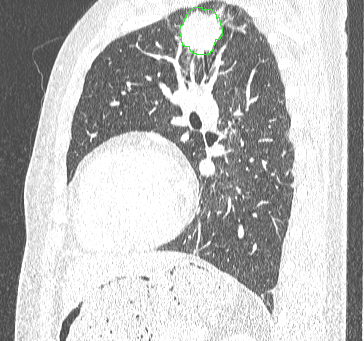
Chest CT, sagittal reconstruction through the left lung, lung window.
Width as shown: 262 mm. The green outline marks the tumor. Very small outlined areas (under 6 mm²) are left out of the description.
Findings: Solid mass in the upper left lung, about 34 by 30 mm in this plane.
Summary: Concerning for primary lung cancer.